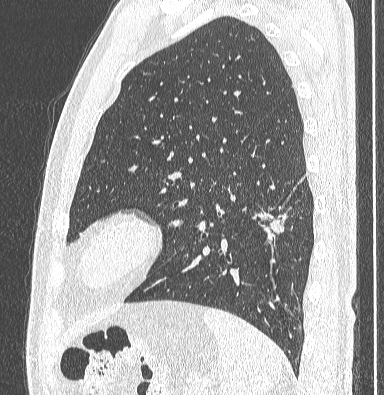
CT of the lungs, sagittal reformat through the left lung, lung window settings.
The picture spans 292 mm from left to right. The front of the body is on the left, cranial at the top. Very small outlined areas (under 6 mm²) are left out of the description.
A nodule is seen within the left lung, posteriorly; it measures about 17 x 13 mm here. Concerning for primary lung cancer.